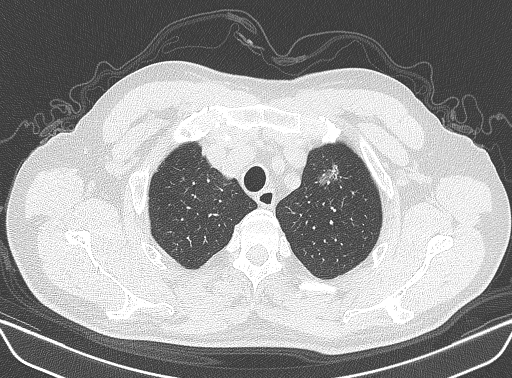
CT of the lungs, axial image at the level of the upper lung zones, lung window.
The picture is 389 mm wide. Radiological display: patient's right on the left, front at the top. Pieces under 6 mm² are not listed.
- Findings: This slice shows a nodule in the upper left lung, surrounded by aerated lung, toward the front, about 22 x 13 mm.
- Impression: Primary lung cancer should be considered.